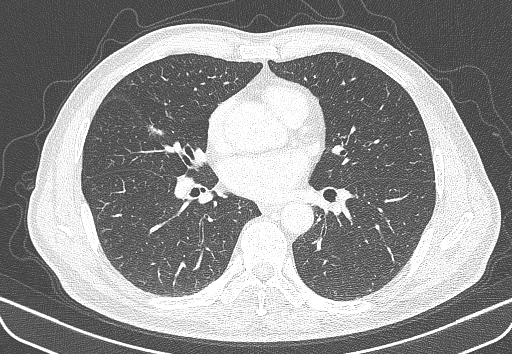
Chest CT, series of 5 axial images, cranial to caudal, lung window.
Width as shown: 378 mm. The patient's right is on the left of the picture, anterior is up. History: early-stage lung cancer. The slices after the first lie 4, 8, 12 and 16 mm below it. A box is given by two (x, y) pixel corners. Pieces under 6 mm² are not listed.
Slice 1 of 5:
Two separate areas of tumor are outlined on this slice. The tumor lies in the right lung, surrounded by aerated lung. Part 1 measures about 13 x 9 mm. Part 2 measures about 7 x 4 mm. The tumor is larger on the slices below. Part 1. Location on the image: (147, 125)-(163, 136). Part 2. Its bounding box is (165, 112)-(173, 117).
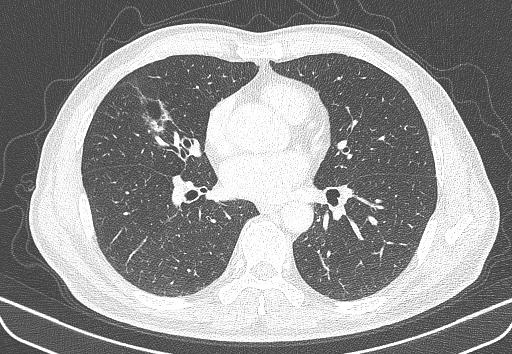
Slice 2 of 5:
There is a mass in the right lung, surrounded by aerated lung, anteriorly, measuring about 3.4 x 2.3 cm on this slice. It lies within (140, 96)-(173, 137).
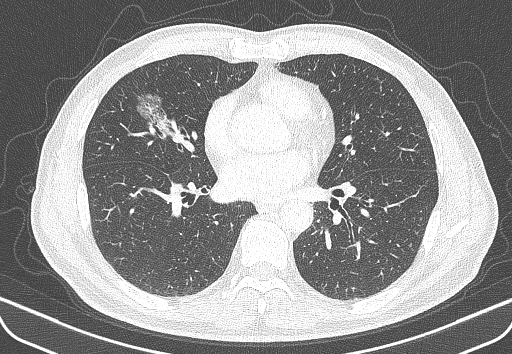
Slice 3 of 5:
There is a mass in the lower right lung, surrounded by aerated lung, anteriorly, measuring about 46 by 27 mm on this slice. Location on the image: (136, 94)-(183, 142).
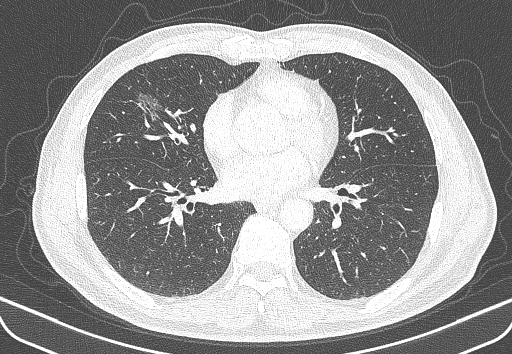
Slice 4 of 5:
The outlined tumor is cut in two separate parts on this slice. The tumor lies in the lower right lung, surrounded by aerated lung, anteriorly. Part 1 measures about 32 by 21 mm. Part 2 measures about 8 by 2 mm. Part 1. Location on the image: (137, 92)-(168, 133). Part 2. Position: (166, 130)-(176, 131).
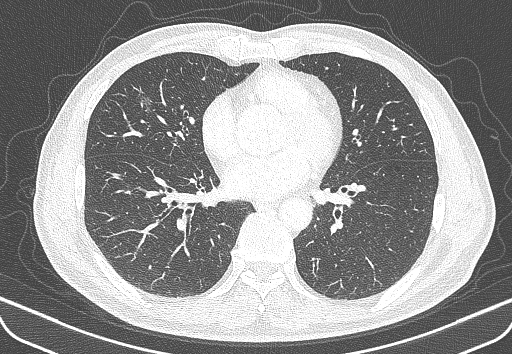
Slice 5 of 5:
A lesion is seen within the lower right lung, with aerated lung around it, toward the front; it measures about 22 x 17 mm here. This slice lies near the lower end of the tumor. Location on the image: (140, 95)-(166, 117).
IMPRESSION: Mass measuring 46 x 27 mm on its widest slice and 24 mm from top to bottom, volume about 7.2 mL. This is the known early-stage lung cancer.